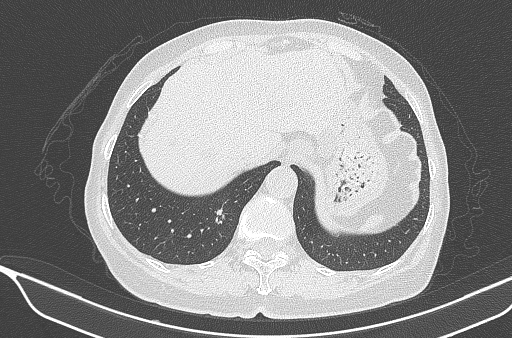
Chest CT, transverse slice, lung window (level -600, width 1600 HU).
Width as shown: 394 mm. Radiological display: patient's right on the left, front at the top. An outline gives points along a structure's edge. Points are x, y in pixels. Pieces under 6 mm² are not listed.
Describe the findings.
This slice shows a nodule in the lower right lung, posteriorly, about 18 x 9 mm. Primary lung cancer should be considered.
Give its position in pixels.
Its outline runs through (222, 203) (224, 203) (224, 208) (221, 209) (226, 217) (225, 220) (221, 224) (218, 224) (216, 221) (220, 217) (217, 214) (217, 211) (222, 208).